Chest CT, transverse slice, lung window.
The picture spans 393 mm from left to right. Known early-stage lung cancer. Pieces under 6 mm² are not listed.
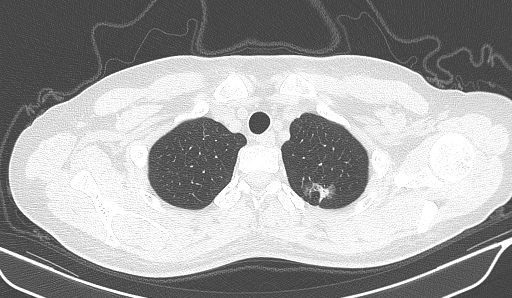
A nodule is seen within the upper left lung, with aerated lung around it; it measures about 2.7 x 1.6 cm here. This is the known early-stage lung cancer.